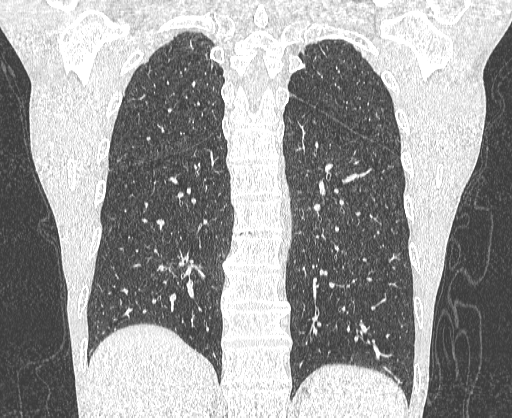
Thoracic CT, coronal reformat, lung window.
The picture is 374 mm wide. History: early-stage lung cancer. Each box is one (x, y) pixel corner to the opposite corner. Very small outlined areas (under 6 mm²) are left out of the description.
This plane shows a lesion in the lower right lung, surrounded by aerated lung, about 1.8 x 1.5 cm. It lies within (178, 256) to (201, 276). This is the known early-stage lung cancer.